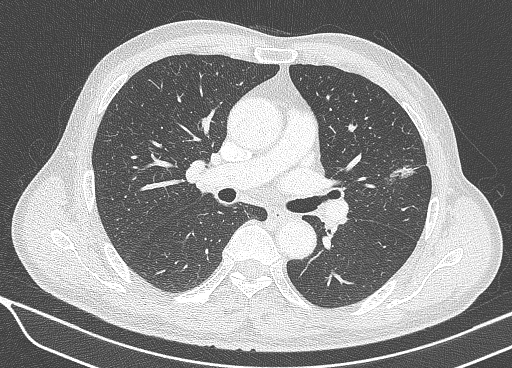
CT of the chest, axial image, lung window.
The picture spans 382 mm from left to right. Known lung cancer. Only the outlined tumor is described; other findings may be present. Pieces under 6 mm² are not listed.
On this image: Lesion within the mid left lung, with aerated lung around it, about 25 x 12 mm in this plane. This slice lies near the upper end of the tumor.